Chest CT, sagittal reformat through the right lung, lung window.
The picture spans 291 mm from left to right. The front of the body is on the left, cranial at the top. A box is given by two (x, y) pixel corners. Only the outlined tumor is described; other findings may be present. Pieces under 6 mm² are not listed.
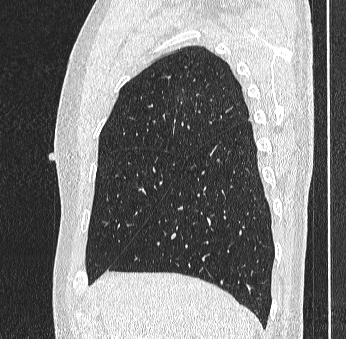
On this image: This plane shows a nodule within the right lung, with aerated lung around it, about 8 x 5 mm. This plane passes near the tumor's edge. Its bounding box is (178, 97)-(184, 104).